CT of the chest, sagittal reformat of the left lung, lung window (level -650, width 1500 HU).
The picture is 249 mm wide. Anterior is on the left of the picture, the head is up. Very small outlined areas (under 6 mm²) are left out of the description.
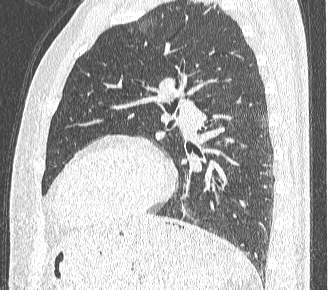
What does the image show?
A nodule is seen in the upper left lung, surrounded by aerated lung, anteriorly; it measures about 22 by 13 mm here. Concerning for primary lung cancer.